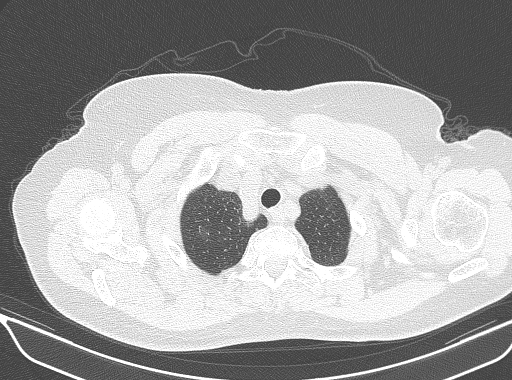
Thoracic CT, 6 axial slices from top to bottom, lung window (level -650, width 1500 HU).
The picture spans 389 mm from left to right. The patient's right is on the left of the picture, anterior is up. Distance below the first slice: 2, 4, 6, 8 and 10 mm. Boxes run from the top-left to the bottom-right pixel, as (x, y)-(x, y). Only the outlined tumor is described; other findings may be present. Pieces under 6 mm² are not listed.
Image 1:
A nodule is seen within the upper right lung, with aerated lung around it; it measures about 9 x 8 mm here. This slice lies near the upper end of the tumor. Location on the image: (197, 227)-(206, 238).
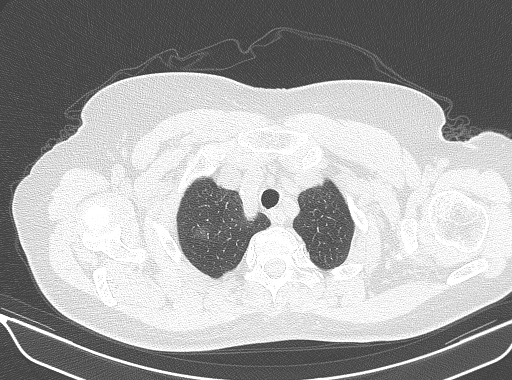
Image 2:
At this level it is about 14 by 14 mm. Location on the image: (194, 223)-(209, 240).
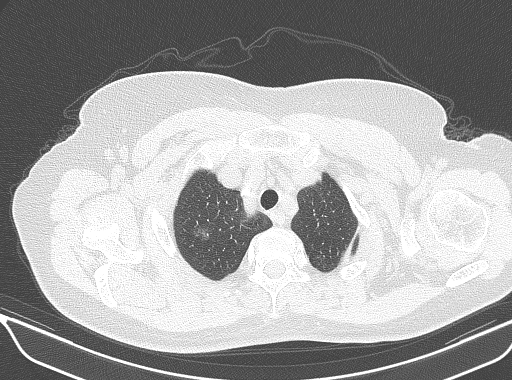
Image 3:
It measures about 1.6 x 1.5 cm on this slice. Location on the image: (192, 222)-(210, 239).
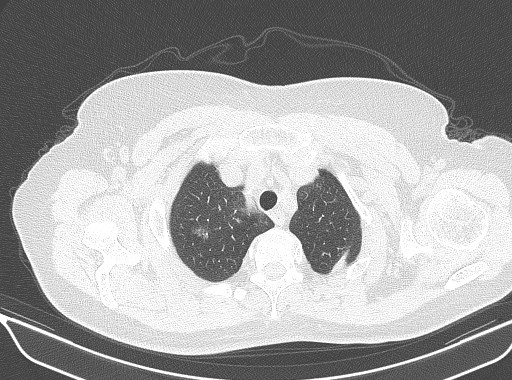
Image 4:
The nodule measures about 1.6 x 1.6 cm here. Its bounding box is (192, 221)-(211, 238).
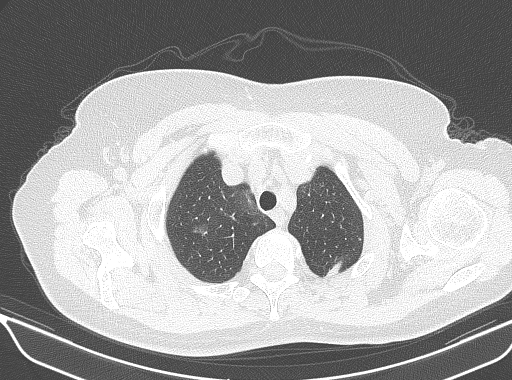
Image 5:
At this level it is about 15 x 13 mm. Location on the image: (192, 220)-(210, 237).
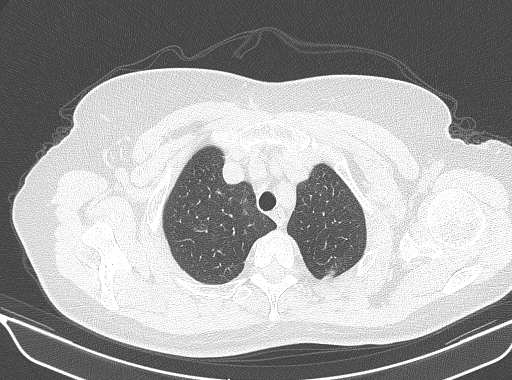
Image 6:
At this level it is about 1.4 x 1.0 cm. Position: (192, 221)-(208, 234).
IMPRESSION: The nodule measures 16 by 16 mm at its widest and spans 15 mm craniocaudally. Suspicious for primary lung cancer.